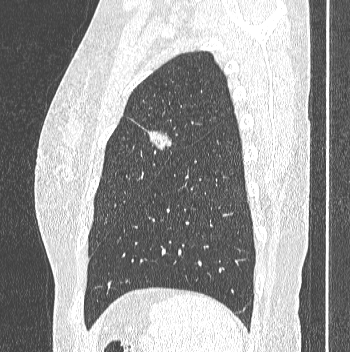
Thoracic CT, sagittal reformat of the left lung, lung window.
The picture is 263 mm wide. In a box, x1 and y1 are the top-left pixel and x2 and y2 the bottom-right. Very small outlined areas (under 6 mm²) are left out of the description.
{"findings": "This plane shows a solid nodule within the mid left lung, with aerated lung around it, about 22 by 15 mm.", "position": "It lies within x1=148 y1=128 x2=171 y2=151.", "impression": "Primary lung cancer should be considered."}